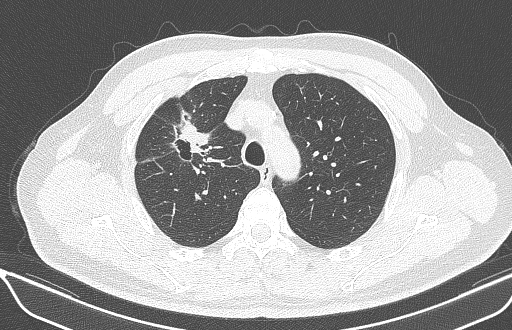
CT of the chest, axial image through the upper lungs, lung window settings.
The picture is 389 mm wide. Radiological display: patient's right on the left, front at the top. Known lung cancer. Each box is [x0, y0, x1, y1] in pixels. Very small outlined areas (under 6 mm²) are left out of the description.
{"findings": "There is a mass in the upper right lung, surrounded by aerated lung, measuring about 3.8 x 3.0 cm on this slice.", "position": "[173, 113, 208, 161].", "impression": "This is the known lung cancer."}